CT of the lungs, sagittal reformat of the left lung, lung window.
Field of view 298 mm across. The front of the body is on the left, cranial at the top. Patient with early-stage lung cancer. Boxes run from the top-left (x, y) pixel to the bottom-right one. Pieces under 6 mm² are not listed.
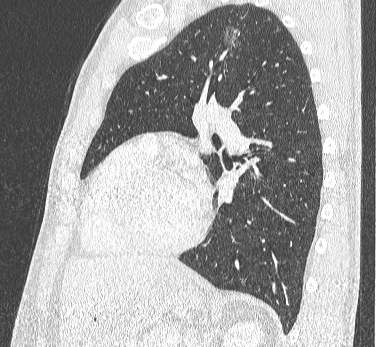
Description: Two separate areas of tumor are outlined on this plane. The tumor lies in the upper left lung, surrounded by aerated lung. Part 1 measures about 23 x 18 mm. Part 2 measures about 4 x 3 mm. Only the margin of the tumor lies in this plane. Part 1. Position: (219, 25) to (240, 51). Part 2. Position: (221, 52) to (224, 56).